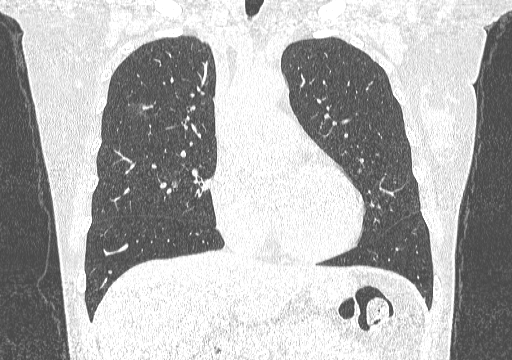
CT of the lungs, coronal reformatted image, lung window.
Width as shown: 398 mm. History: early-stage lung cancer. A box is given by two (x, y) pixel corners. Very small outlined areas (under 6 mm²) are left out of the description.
FINDINGS: There is a nodule in the right lung, surrounded by aerated lung, measuring about 17 x 12 mm on this plane. Its bounding box is (131, 102)-(151, 116).
IMPRESSION: This is the known early-stage lung cancer.